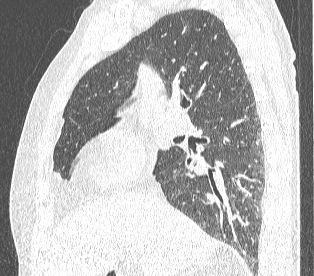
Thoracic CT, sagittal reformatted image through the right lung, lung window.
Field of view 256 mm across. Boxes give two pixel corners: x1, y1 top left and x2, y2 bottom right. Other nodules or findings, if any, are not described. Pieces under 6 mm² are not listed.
Description: Pure ground-glass nodule in the upper right lung, surrounded by aerated lung, about 1.4 x 1.2 cm in this plane. It lies within x1=178 y1=17 x2=191 y2=33.
IMPRESSION: Suspicious for primary lung cancer.